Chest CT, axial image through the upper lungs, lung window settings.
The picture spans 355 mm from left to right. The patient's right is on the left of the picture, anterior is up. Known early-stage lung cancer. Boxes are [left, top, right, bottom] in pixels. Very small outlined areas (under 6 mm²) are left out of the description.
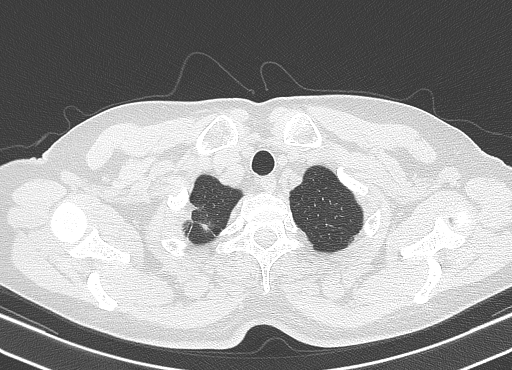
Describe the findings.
The outlined tumor is cut in two separate parts on this slice. The tumor lies in the upper right lung, surrounded by aerated lung. Part 1 measures about 15 x 10 mm. Part 2 measures about 9 x 6 mm. This is the known early-stage lung cancer.
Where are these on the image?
Part 1. It lies within [193, 218, 212, 233]. Part 2. It lies within [196, 203, 207, 211].